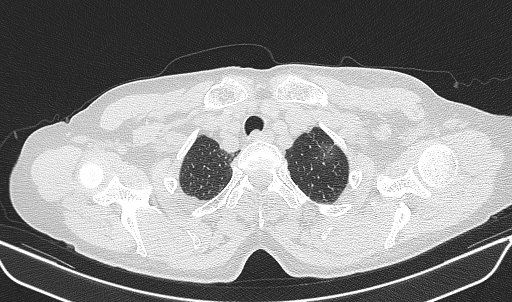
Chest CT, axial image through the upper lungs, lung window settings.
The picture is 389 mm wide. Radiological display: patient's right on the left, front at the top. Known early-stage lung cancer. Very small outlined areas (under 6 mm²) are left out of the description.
Findings: Nodule within the upper left lung, about 17 by 15 mm in this plane.
Conclusion: In keeping with the known early-stage lung cancer.